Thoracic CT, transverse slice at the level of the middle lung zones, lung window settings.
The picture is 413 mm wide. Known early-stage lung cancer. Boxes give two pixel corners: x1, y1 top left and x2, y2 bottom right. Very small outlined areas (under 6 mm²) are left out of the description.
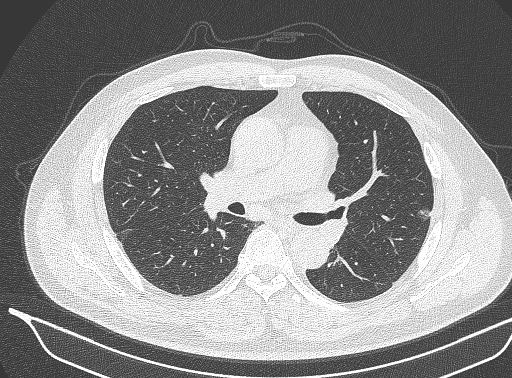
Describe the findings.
There is a nodule within the mid left lung, measuring about 12 x 11 mm on this slice. In keeping with the known early-stage lung cancer.
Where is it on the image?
Location on the image: x1=417 y1=206 x2=430 y2=219.